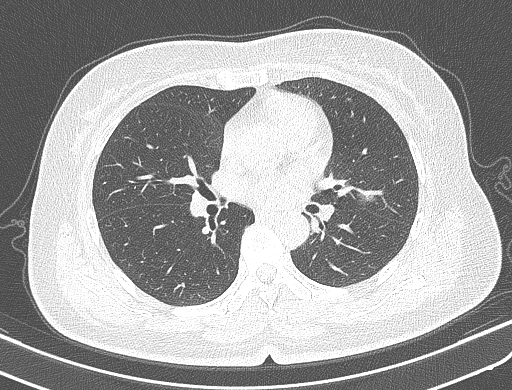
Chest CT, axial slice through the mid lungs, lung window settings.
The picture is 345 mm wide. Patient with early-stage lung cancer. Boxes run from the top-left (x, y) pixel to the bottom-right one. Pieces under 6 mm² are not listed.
Nodule within the mid left lung, with aerated lung around it, about 14 x 13 mm in this plane. Position: (356, 188) to (374, 207). This is the known early-stage lung cancer.